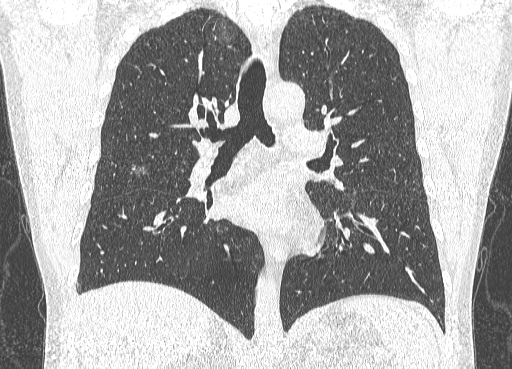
Thoracic CT, coronal reconstruction, lung window.
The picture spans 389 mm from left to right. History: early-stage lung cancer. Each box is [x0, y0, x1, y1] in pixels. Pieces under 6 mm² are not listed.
On this image: There is a nodule in the mid right lung, surrounded by aerated lung, measuring about 9 by 8 mm on this plane. Position: [136, 165, 144, 175].
IMPRESSION: This is the known early-stage lung cancer.